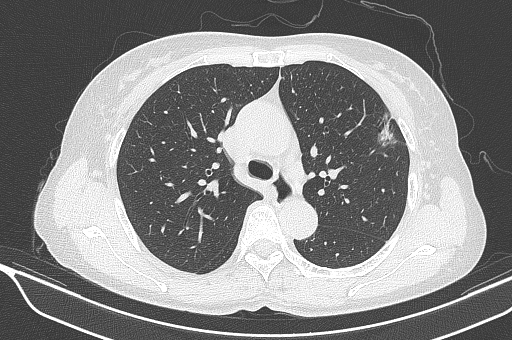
Chest CT, transverse slice, lung window.
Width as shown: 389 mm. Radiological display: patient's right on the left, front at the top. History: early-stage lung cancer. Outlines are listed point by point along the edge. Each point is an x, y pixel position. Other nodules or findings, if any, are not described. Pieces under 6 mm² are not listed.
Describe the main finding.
This slice shows a nodule in the left lung, surrounded by aerated lung, about 2.7 x 2.0 cm. In keeping with the known early-stage lung cancer.
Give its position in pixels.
Its edge follows (387, 113) (388, 122) (389, 114) (390, 116) (389, 124) (391, 127) (392, 133) (396, 136) (396, 140) (400, 141) (397, 141) (395, 144) (390, 144) (388, 147) (385, 148) (380, 146) (377, 141) (378, 129) (376, 124) (378, 118) (382, 116) (382, 120) (384, 123) (387, 120).